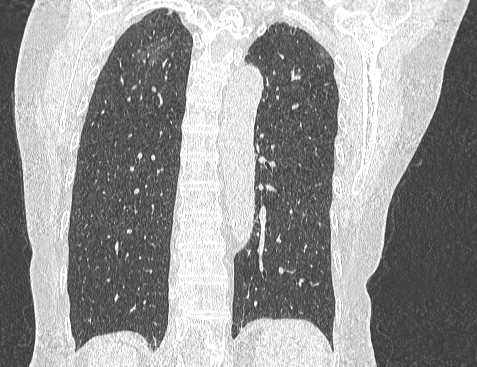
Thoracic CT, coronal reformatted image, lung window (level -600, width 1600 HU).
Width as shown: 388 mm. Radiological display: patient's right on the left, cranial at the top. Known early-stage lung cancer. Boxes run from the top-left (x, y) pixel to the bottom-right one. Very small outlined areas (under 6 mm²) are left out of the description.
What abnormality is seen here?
The outlined tumor is cut in two separate parts on this plane. The tumor lies in the upper right lung, surrounded by aerated lung. Part 1 measures about 2.7 x 2.1 cm. Part 2 measures about 6 x 5 mm. In keeping with the known early-stage lung cancer.
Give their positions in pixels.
Part 1. Position: (138, 39) to (170, 62). Part 2. Its bounding box is (163, 36) to (168, 41).